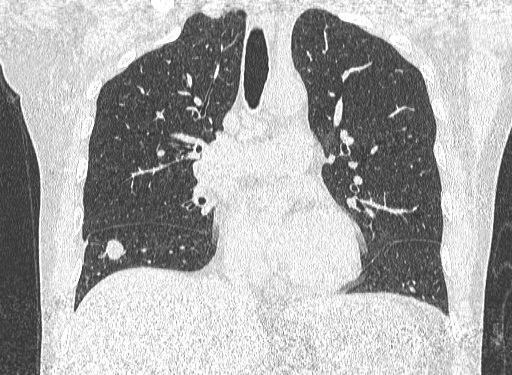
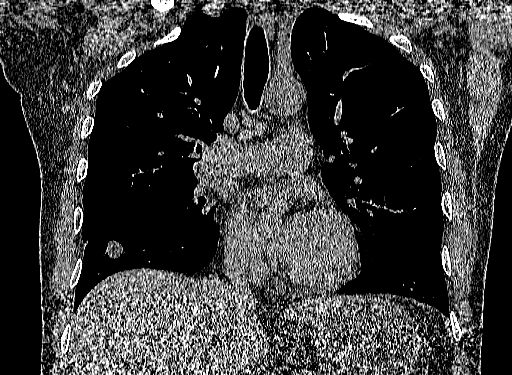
CT of the lungs, coronal reformatted image, shown in a lung window and a soft-tissue window.
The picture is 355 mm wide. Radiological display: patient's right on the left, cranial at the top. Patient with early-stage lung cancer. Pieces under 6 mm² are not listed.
On this image: There is a nodule within the lower right lung, with aerated lung around it, measuring about 1.6 x 1.4 cm on this plane.
IMPRESSION: In keeping with the known early-stage lung cancer.